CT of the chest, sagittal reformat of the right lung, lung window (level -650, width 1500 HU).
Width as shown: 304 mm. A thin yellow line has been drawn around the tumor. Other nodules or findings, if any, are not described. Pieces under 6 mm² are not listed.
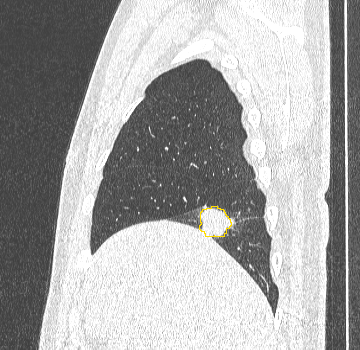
FINDINGS: Solid lesion within the lower right lung, about 2.8 x 2.5 cm in this plane.
Conclusion: Suspicious for primary lung cancer.